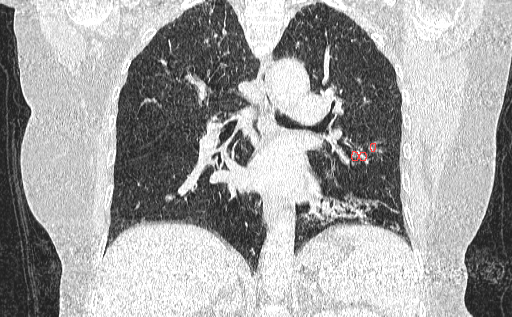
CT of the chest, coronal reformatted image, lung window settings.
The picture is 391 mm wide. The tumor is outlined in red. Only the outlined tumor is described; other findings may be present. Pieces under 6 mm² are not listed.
The outlined tumor is cut in three separate parts on this plane. The tumor lies in the left lung. Part 1 measures about 7 x 5 mm. Part 2 measures about 6 x 5 mm. Part 3 measures about 6 by 4 mm. Only the margin of the tumor lies in this plane.